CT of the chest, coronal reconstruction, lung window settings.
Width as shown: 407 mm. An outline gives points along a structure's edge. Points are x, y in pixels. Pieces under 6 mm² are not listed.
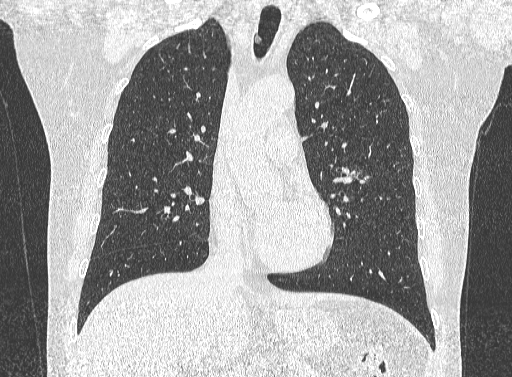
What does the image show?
There is a nodule within the mid left lung, with aerated lung around it, measuring about 18 x 16 mm on this plane. Concerning for primary lung cancer.
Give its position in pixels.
Its edge follows (352, 166) (362, 166) (363, 167) (363, 170) (366, 171) (366, 183) (359, 183) (358, 180) (356, 181) (351, 178) (348, 178) (348, 172) (351, 171).